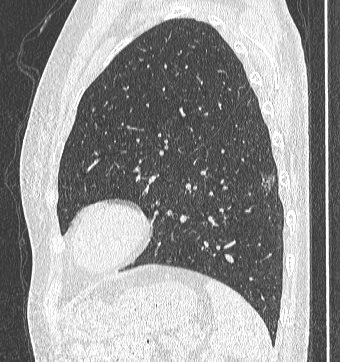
Chest CT, sagittal reformatted image through the left lung, lung window.
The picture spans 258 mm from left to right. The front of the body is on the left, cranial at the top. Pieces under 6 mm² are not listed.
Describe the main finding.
Ground-glass nodule in the mid left lung, toward the back, about 1.8 x 1.4 cm in this plane. Primary lung cancer should be considered.